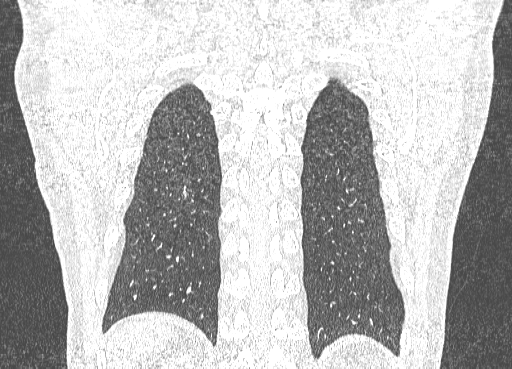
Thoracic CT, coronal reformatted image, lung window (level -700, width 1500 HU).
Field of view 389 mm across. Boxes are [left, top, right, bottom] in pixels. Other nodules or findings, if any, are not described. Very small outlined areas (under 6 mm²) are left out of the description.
Findings: Nodule in the right lung, surrounded by aerated lung, about 8 x 6 mm in this plane. This plane passes near the tumor's edge. Position: [183, 190, 189, 199].